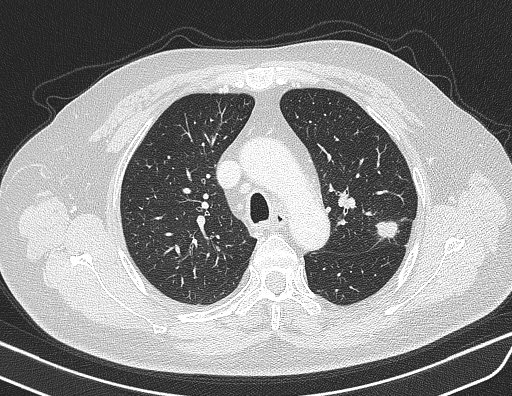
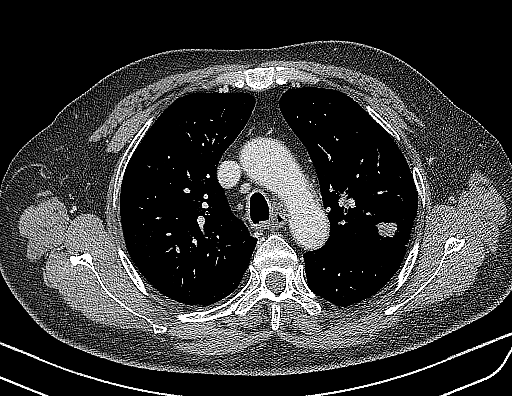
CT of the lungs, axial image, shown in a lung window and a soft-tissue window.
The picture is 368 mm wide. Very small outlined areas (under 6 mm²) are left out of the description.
{"findings": "A solid nodule is seen within the left lung, with aerated lung around it; it measures about 1.7 x 1.5 cm here.", "appearance": "It has a median density of about 30 HU.", "impression": "Primary lung cancer should be considered."}